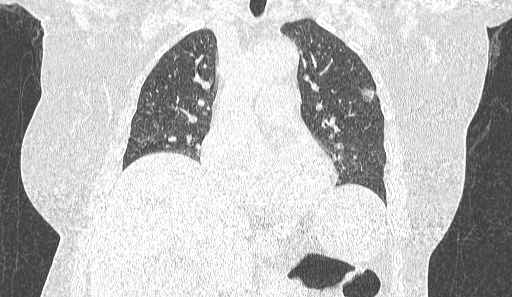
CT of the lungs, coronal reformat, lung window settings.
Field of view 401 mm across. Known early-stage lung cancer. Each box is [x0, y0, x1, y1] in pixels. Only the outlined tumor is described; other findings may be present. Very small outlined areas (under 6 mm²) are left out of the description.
Nodule in the mid left lung, about 15 x 13 mm in this plane. Location on the image: [362, 87, 377, 101]. This is the known early-stage lung cancer.